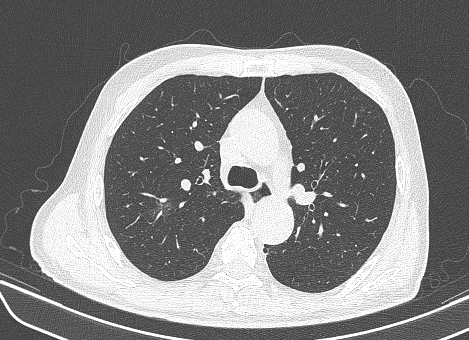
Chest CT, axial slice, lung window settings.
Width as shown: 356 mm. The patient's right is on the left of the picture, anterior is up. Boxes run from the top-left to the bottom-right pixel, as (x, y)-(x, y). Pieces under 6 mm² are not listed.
On this image: Nodule in the right lung, surrounded by aerated lung, about 1.7 x 1.4 cm in this plane. Location on the image: (155, 196)-(173, 217).
Impression: Suspicious for primary lung cancer.